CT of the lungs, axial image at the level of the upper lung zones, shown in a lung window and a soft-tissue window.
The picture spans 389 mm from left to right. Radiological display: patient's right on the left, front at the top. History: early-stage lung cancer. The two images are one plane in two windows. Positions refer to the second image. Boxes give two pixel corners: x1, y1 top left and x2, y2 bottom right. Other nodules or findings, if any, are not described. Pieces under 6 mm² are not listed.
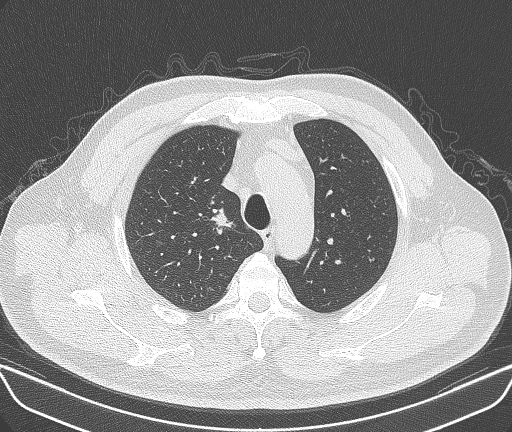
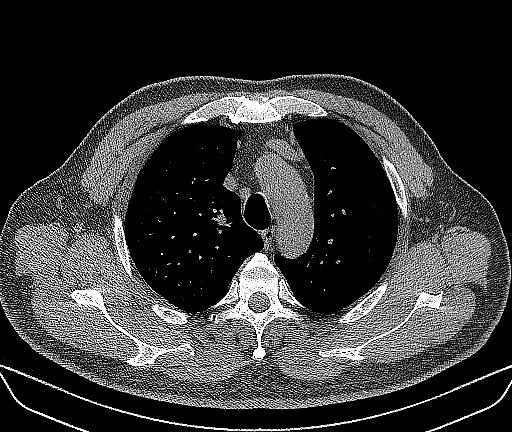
FINDINGS: There is a solid nodule within the upper right lung, measuring about 19 by 15 mm on this slice. Position: x1=212 y1=209 x2=230 y2=233.
IMPRESSION: This is the known early-stage lung cancer.